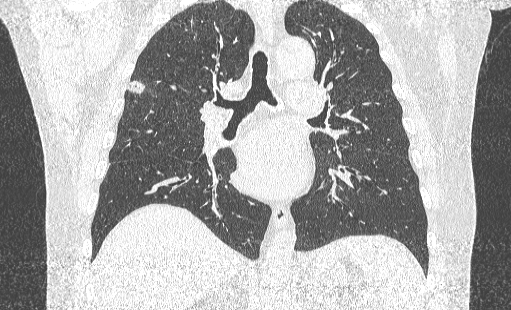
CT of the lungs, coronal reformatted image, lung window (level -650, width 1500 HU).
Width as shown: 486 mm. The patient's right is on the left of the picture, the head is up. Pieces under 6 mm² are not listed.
FINDINGS: A solid nodule is seen in the right lung; it measures about 17 by 16 mm here.
Conclusion: Suspicious for primary lung cancer.